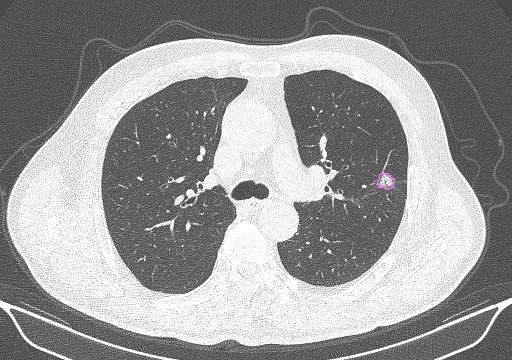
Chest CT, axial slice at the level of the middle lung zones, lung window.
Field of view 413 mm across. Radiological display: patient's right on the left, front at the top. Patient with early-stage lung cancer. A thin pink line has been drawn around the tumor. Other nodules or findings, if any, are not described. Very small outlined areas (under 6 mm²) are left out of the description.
Description: There is a solid nodule in the mid left lung, surrounded by aerated lung, measuring about 1.3 x 1.3 cm on this slice.
Summary: This is the known early-stage lung cancer.